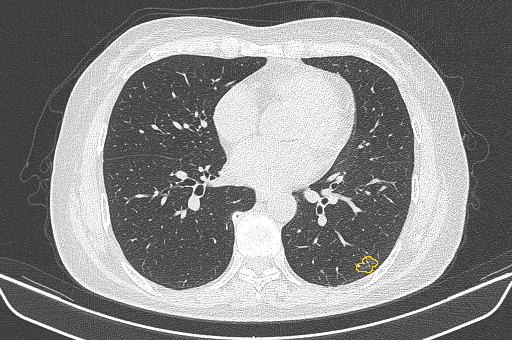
CT of the lungs, transverse slice, lung window (level -600, width 1500 HU).
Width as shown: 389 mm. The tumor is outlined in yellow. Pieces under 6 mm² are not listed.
FINDINGS: A ground-glass nodule is seen in the left lung, toward the back; it measures about 16 x 11 mm here.
Impression: Concerning for primary lung cancer.